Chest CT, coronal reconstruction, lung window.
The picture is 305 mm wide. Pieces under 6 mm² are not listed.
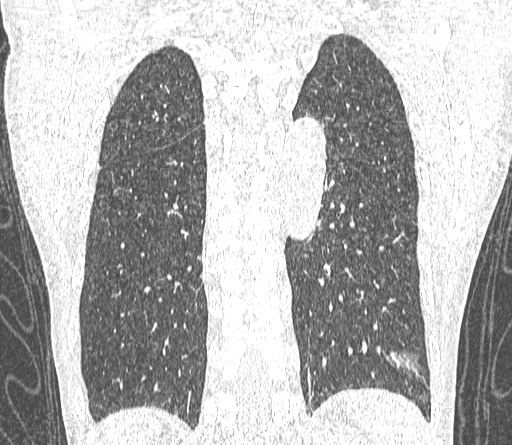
A nodule is seen in the lower left lung, surrounded by aerated lung; it measures about 17 x 14 mm here. Primary lung cancer should be considered.